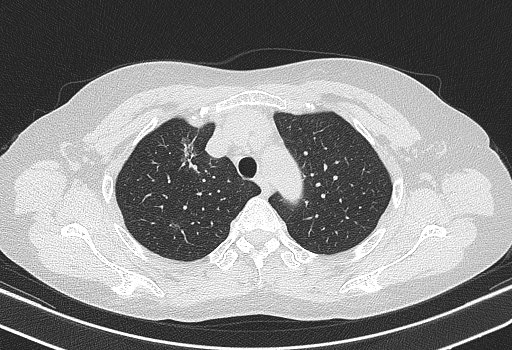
CT of the lungs, transverse slice through the upper lungs, lung window settings.
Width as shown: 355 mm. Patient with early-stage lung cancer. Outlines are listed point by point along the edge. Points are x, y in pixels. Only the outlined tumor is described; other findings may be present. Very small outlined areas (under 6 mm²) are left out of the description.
On this image: This slice shows a nodule within the upper right lung, with aerated lung around it, anteriorly, about 2.4 x 1.4 cm. Its edge follows 184,138 189,139 191,141 190,144 193,147 194,151 199,155 196,159 195,166 189,172 185,171 180,161 181,158 184,156 184,153 181,150 181,141.
IMPRESSION: In keeping with the known early-stage lung cancer.